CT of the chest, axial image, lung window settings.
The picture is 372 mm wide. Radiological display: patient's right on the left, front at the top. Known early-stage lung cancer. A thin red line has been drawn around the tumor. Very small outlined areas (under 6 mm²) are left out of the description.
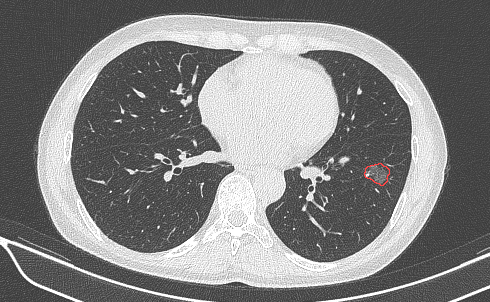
Description: This slice shows a nodule within the left lung, with aerated lung around it, about 18 by 16 mm.
Summary: In keeping with the known early-stage lung cancer.